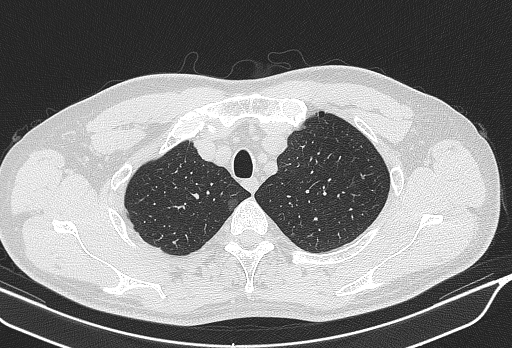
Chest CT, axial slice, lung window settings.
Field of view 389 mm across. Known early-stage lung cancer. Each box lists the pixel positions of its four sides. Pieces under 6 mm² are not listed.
Nodule in the upper right lung, about 9 by 8 mm in this plane. This slice lies near the upper end of the tumor. It lies within left=227, top=201, right=236, bottom=210.